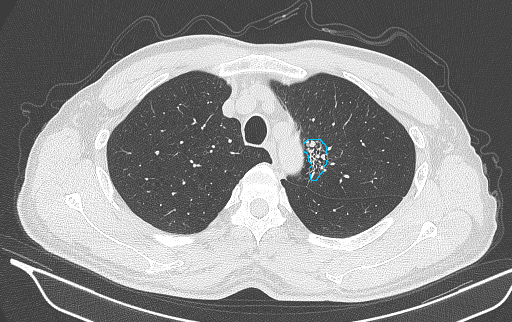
CT of the chest, axial slice through the upper lungs, lung window settings.
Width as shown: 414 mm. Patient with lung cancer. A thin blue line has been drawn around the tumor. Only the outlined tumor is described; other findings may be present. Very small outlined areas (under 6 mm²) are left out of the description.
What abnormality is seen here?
A mass is seen within the upper left lung, with aerated lung around it; it measures about 33 x 20 mm here. This is the known lung cancer.